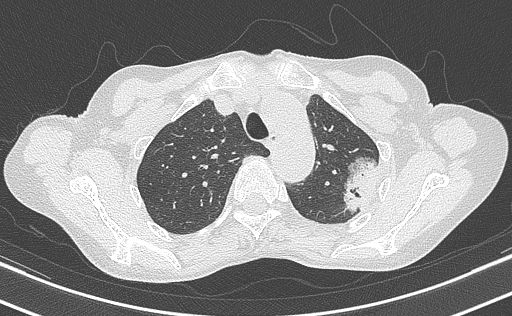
Chest CT, axial slice, lung window settings.
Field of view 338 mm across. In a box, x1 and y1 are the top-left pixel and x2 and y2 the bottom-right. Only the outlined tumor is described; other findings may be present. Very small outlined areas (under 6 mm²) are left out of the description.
This slice shows a solid mass within the upper left lung, about 41 by 28 mm. It lies within x1=343 y1=156 x2=383 y2=213. Concerning for primary lung cancer.